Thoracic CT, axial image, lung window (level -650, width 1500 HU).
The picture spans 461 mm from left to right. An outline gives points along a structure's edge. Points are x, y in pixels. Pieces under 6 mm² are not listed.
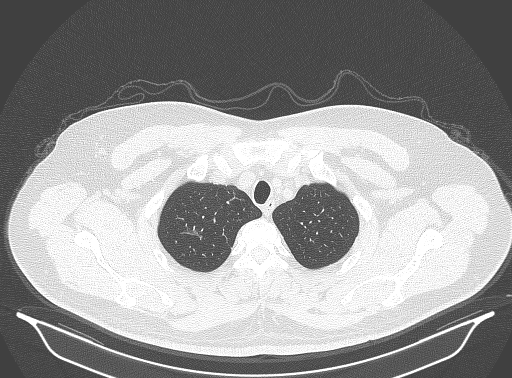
- Findings: There is a ground-glass nodule in the upper right lung, surrounded by aerated lung, measuring about 20 by 14 mm on this slice.
- Position: 200,226 201,233 203,234 203,237 200,240 199,236 195,236 193,239 191,234 189,233 188,234 186,233 184,234 183,233 184,231 187,232 189,228 195,229.
- Impression: Concerning for primary lung cancer.